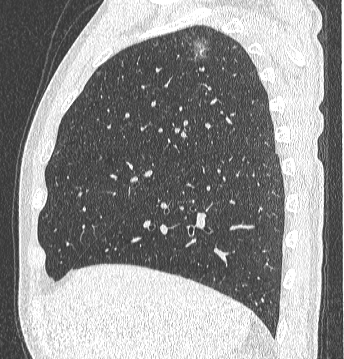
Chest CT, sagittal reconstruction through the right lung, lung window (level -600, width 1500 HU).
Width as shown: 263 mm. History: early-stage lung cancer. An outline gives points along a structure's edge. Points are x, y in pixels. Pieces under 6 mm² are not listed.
{"findings": "Nodule in the upper right lung, surrounded by aerated lung, about 22 by 17 mm in this plane.", "position": "Its outline runs through 193,35 200,35 201,37 202,35 207,35 207,41 209,42 209,47 207,51 207,55 204,55 202,57 202,60 194,60 193,48 190,47 190,43 192,41.", "impression": "This is the known early-stage lung cancer."}